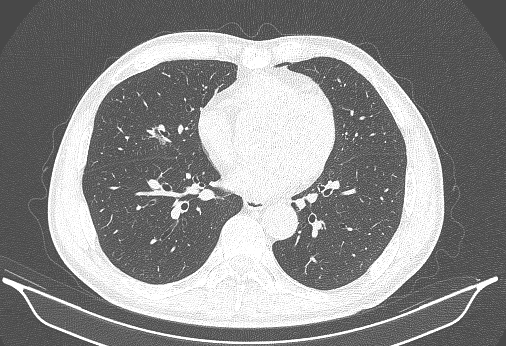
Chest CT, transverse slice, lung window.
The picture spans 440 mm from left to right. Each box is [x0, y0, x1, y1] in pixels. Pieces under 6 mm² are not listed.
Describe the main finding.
This slice shows a nodule in the right lung, surrounded by aerated lung, about 21 by 18 mm. Suspicious for primary lung cancer.
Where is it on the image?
Its bounding box is [147, 124, 170, 144].